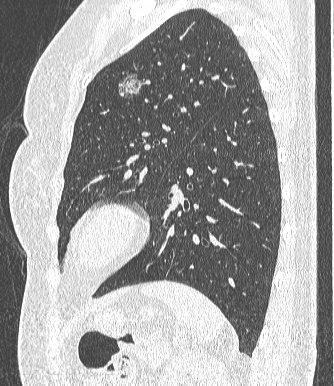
CT of the chest, sagittal reformatted image of the left lung, lung window settings.
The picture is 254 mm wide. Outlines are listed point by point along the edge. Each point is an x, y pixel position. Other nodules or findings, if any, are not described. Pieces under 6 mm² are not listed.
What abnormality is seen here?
Nodule within the upper left lung, with aerated lung around it, about 25 by 20 mm in this plane. Suspicious for primary lung cancer.
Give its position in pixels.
Its edge follows (127, 72) (132, 72) (133, 74) (134, 72) (139, 72) (141, 76) (144, 76) (144, 82) (141, 84) (140, 94) (136, 96) (135, 99) (133, 100) (123, 99) (123, 96) (120, 94) (120, 88) (118, 87) (118, 82) (122, 81) (123, 76) (125, 76).